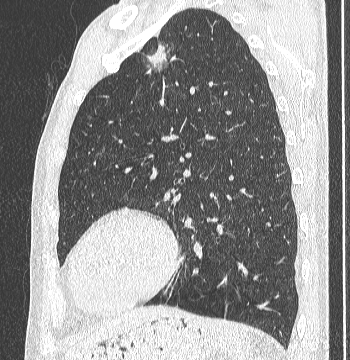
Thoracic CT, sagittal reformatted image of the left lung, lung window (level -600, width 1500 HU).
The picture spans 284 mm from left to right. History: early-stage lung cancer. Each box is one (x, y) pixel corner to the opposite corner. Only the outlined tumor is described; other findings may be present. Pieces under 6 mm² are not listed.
- Findings: This plane shows a solid nodule within the upper left lung, with aerated lung around it, about 31 x 20 mm.
- Position: (146, 37) to (170, 72).
- Impression: In keeping with the known early-stage lung cancer.